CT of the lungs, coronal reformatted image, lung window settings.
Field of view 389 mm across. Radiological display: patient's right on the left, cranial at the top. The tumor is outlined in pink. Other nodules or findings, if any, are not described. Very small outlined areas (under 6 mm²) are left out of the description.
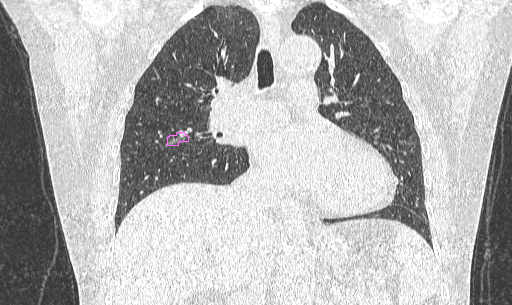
Description: There is a nodule in the mid right lung, surrounded by aerated lung, measuring about 16 x 8 mm on this plane. Only the margin of the tumor lies in this plane.